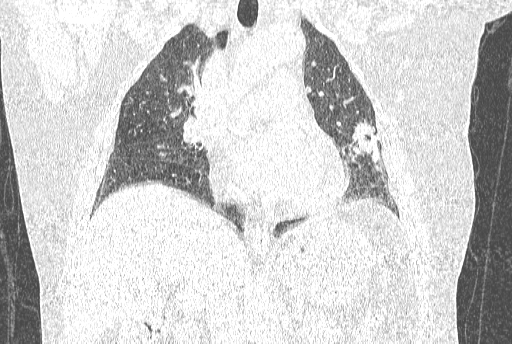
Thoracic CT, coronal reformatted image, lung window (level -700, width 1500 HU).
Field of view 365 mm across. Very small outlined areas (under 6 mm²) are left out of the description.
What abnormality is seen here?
A nodule is seen within the mid left lung; it measures about 24 by 16 mm here. Concerning for primary lung cancer.